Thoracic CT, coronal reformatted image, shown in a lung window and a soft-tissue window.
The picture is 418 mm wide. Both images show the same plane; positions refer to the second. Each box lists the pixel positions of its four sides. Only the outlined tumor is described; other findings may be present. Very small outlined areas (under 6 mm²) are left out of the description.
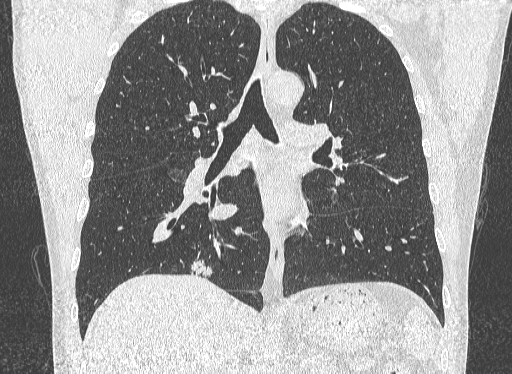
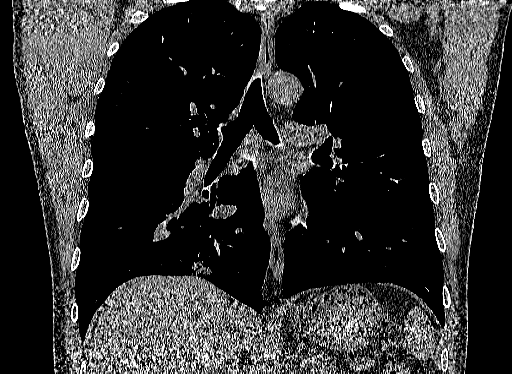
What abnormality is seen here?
Lesion within the lower right lung, about 21 by 17 mm in this plane. Primary lung cancer should be considered.
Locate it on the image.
Position: left=191, top=256, right=215, bottom=275.